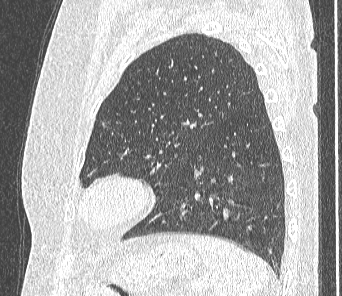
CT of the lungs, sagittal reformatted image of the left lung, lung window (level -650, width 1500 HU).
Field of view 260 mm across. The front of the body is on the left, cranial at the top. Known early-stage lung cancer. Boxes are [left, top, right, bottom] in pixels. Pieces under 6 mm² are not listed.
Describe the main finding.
This plane shows a nodule within the mid left lung, with aerated lung around it, anteriorly, about 12 by 9 mm. This is the known early-stage lung cancer.
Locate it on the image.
Its bounding box is [102, 118, 115, 129].